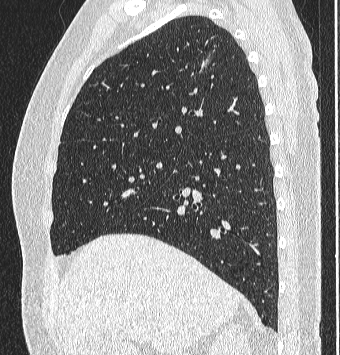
Chest CT, sagittal reconstruction through the right lung, lung window (level -500, width 1400 HU).
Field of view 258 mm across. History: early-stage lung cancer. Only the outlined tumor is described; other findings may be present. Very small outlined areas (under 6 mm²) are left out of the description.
Nodule in the upper right lung, surrounded by aerated lung, posteriorly, about 18 by 8 mm in this plane. Only the margin of the tumor lies in this plane.